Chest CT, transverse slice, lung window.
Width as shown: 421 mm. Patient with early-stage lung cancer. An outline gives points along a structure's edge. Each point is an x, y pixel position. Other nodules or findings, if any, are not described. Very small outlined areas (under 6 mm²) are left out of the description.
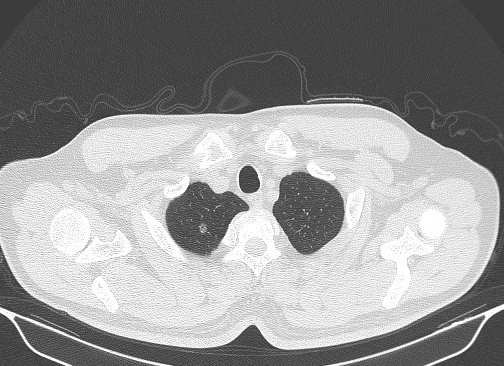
On this image: This slice shows a nodule within the upper right lung, with aerated lung around it, about 11 by 9 mm. Its edge follows (199, 222) (201, 223) (205, 222) (207, 224) (206, 232) (203, 233) (199, 230) (197, 227) (197, 224).
Summary: In keeping with the known early-stage lung cancer.